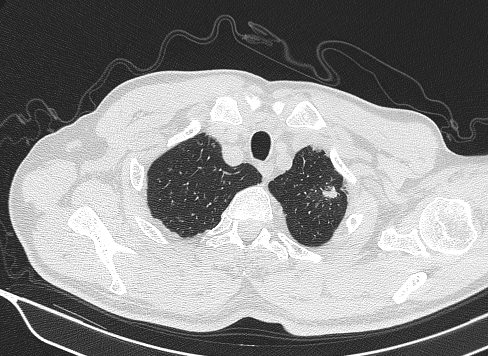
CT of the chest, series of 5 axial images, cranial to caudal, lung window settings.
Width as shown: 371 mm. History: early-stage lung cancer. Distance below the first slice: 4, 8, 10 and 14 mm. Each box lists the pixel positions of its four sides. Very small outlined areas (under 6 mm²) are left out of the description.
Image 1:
This slice shows a nodule in the upper left lung, surrounded by aerated lung, about 13 x 12 mm. It lies within left=323, top=186, right=338, bottom=199.
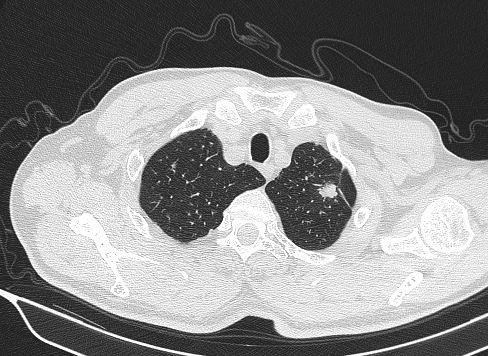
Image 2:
The solid nodule measures about 16 x 12 mm here.
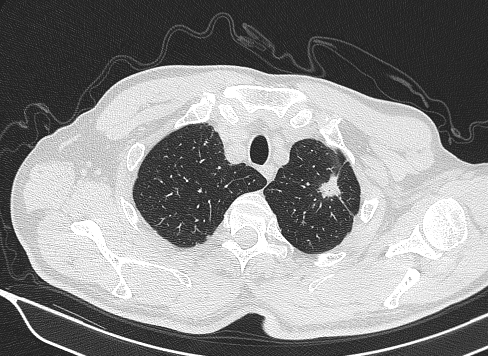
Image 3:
The solid nodule measures about 22 by 17 mm here.
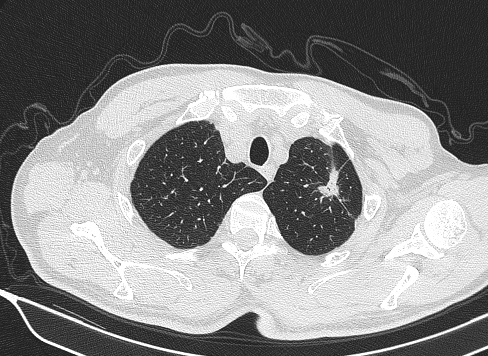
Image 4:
It measures about 22 by 17 mm on this slice.
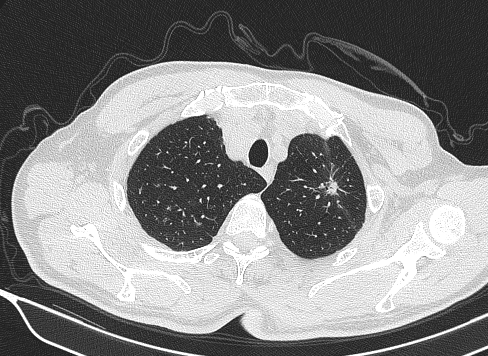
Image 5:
At this level it is about 1.6 x 1.2 cm.
Impression: Solid nodule measuring 22 by 17 mm on its widest slice and 20 mm from top to bottom, volume about 2.8 mL. This is the known early-stage lung cancer.